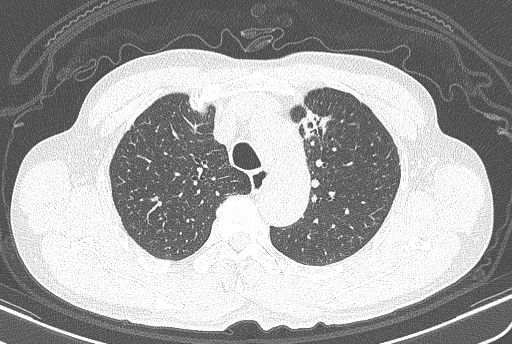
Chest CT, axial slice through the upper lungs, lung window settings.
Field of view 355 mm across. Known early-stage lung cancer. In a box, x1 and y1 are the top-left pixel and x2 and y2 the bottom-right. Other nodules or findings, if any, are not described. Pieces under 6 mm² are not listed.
- Findings: A nodule is seen in the upper left lung, toward the front; it measures about 23 x 20 mm here.
- Position: x1=301 y1=111 x2=329 y2=138.
- Impression: This is the known early-stage lung cancer.